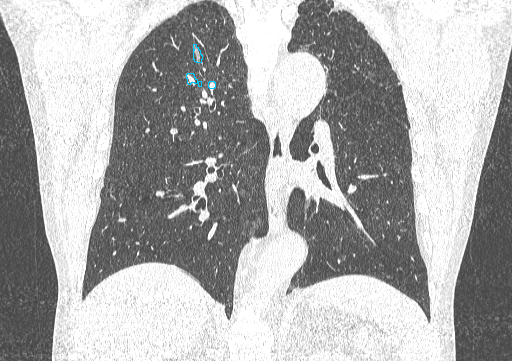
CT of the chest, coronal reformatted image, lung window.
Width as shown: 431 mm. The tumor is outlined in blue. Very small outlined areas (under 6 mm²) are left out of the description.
The outlined tumor is cut in three separate parts on this plane. The tumor lies in the upper right lung, surrounded by aerated lung. Part 1 measures about 15 x 7 mm. Part 2 measures about 10 by 8 mm. Part 3 measures about 6 x 6 mm. This plane passes near the tumor's edge.